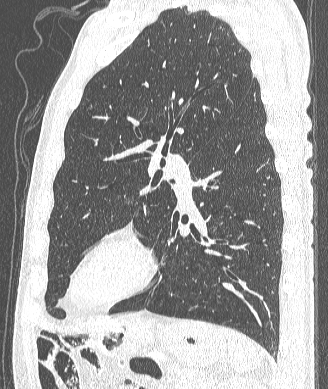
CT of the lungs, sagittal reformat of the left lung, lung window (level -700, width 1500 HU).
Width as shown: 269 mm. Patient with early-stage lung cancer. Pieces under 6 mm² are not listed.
- Findings: Nodule in the mid left lung, surrounded by aerated lung, about 19 by 13 mm in this plane.
- Impression: This is the known early-stage lung cancer.